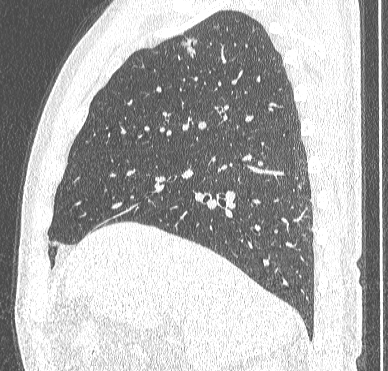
Chest CT, sagittal reconstruction through the right lung, lung window settings.
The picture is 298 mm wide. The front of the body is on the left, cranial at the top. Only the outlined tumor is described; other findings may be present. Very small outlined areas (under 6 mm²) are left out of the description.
FINDINGS: There is a nodule within the upper right lung, with aerated lung around it, anteriorly, measuring about 17 x 15 mm on this plane.
Conclusion: Concerning for primary lung cancer.